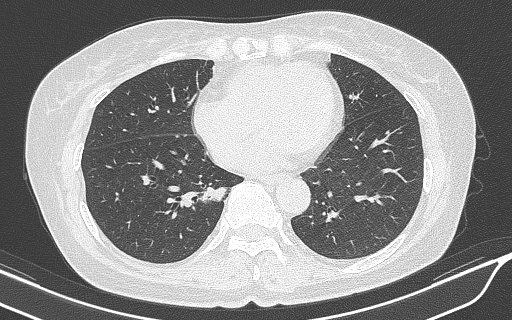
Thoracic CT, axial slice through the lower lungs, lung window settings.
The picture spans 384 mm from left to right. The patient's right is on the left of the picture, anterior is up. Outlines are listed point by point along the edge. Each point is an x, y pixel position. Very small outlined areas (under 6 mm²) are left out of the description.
{"findings": "A solid nodule is seen within the lower right lung; it measures about 25 x 12 mm here.", "position": "Its outline runs through 209,187 213,189 216,187 226,189 228,188 230,191 228,193 226,192 224,193 221,196 221,198 218,200 213,201 210,200 204,203 199,199 200,197 199,195.", "impression": "Suspicious for primary lung cancer."}